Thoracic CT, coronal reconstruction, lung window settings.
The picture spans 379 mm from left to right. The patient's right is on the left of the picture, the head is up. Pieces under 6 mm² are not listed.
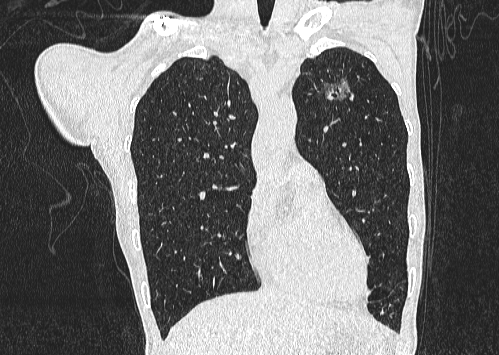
On this image: A nodule is seen in the upper left lung, surrounded by aerated lung; it measures about 2.4 x 1.9 cm here.
IMPRESSION: Concerning for primary lung cancer.